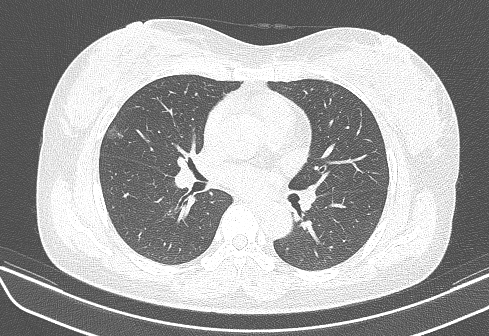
CT of the lungs, axial image at the level of the middle lung zones, lung window.
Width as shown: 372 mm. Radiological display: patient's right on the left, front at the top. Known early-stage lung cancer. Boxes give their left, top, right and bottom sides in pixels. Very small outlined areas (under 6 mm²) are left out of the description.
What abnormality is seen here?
A nodule is seen in the mid right lung, toward the front; it measures about 14 x 12 mm here. In keeping with the known early-stage lung cancer.
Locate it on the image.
It lies within left=106, top=126, right=122, bottom=141.